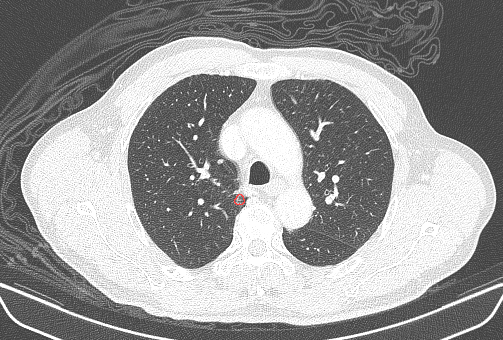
CT of the chest, axial slice, lung window.
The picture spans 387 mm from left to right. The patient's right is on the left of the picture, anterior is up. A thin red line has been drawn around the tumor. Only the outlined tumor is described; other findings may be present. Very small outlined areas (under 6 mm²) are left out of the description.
FINDINGS: Nodule in the right lung, about 7 by 7 mm in this plane. The tumor is larger on the slices above.